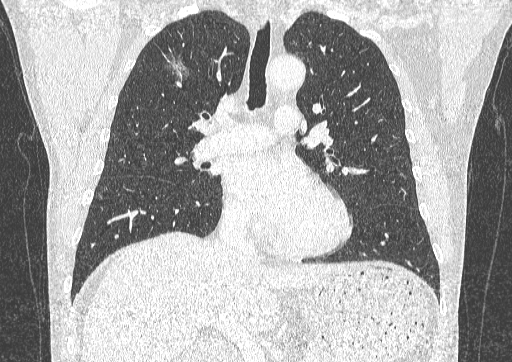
CT of the lungs, coronal reformatted image, lung window settings.
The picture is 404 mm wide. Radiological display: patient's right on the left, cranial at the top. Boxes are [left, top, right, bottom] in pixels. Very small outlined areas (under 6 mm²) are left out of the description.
- Findings: This plane shows a nodule within the upper right lung, with aerated lung around it, about 27 by 20 mm.
- Position: It lies within [162, 54, 189, 81].
- Impression: Concerning for primary lung cancer.